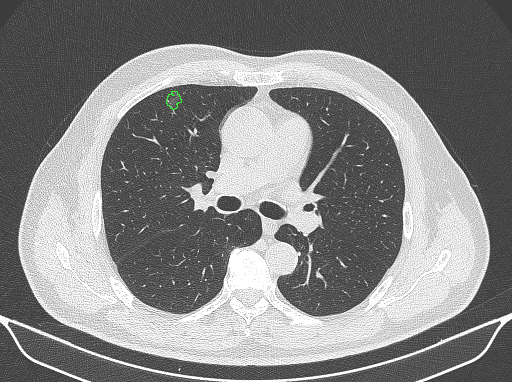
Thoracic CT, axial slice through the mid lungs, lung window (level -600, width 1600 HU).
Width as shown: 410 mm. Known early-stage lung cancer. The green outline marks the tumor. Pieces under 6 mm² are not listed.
On this image: This slice shows a nodule within the mid right lung, with aerated lung around it, anteriorly, about 14 x 11 mm.
Summary: This is the known early-stage lung cancer.